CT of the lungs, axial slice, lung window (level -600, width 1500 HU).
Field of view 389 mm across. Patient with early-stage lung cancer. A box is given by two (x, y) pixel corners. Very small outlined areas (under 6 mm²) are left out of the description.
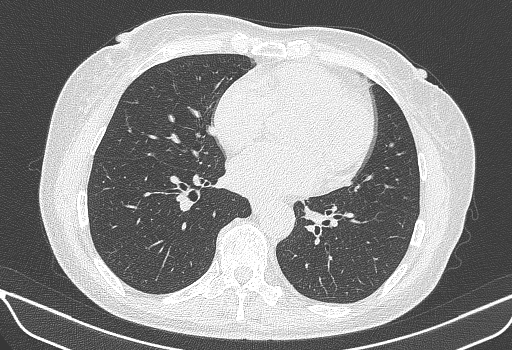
{"findings": "A nodule is seen in the right lung, surrounded by aerated lung; it measures about 7 x 5 mm here. This slice lies near the lower end of the tumor.", "position": "(147, 151)-(154, 157)."}